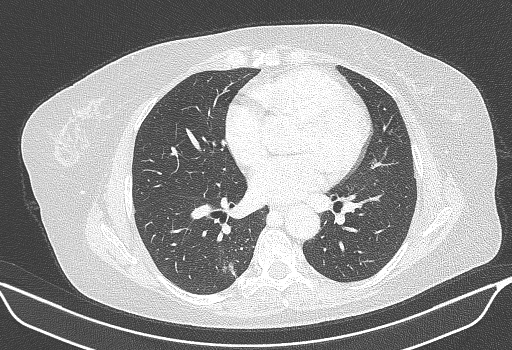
Thoracic CT, axial slice at the level of the middle lung zones, lung window (level -600, width 1500 HU).
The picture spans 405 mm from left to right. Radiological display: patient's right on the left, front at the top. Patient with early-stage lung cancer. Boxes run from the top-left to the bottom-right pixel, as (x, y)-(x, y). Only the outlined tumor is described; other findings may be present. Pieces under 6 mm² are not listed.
A lesion is seen in the mid right lung, surrounded by aerated lung, posteriorly; it measures about 11 x 8 mm here. This slice lies near the lower end of the tumor. Its bounding box is (220, 261)-(231, 270).